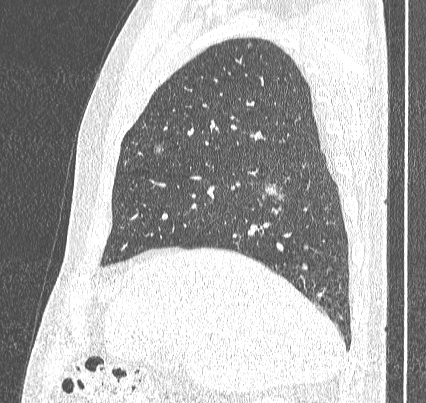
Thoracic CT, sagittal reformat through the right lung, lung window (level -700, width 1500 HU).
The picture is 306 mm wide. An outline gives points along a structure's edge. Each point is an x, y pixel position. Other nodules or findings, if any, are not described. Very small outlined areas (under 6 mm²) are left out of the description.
- Findings: There is a nodule in the mid right lung, surrounded by aerated lung, measuring about 14 by 9 mm on this plane. This plane passes near the tumor's edge.
- Position: Its outline runs through 269,184 280,185 279,190 274,190 273,192 272,191 271,192 270,199 267,198 269,192 266,191 266,188 268,187.